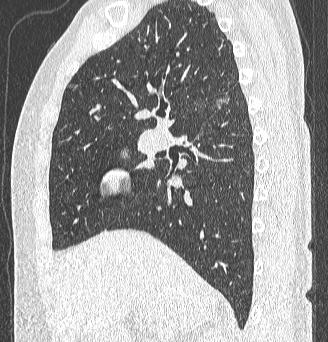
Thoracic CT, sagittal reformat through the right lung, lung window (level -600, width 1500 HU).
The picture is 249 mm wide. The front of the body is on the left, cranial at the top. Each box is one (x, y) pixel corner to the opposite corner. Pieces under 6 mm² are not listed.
- Findings: This plane shows a nodule within the right lung, with aerated lung around it, posteriorly, about 13 x 9 mm.
- Position: (216, 96) to (230, 106).
- Impression: Primary lung cancer should be considered.